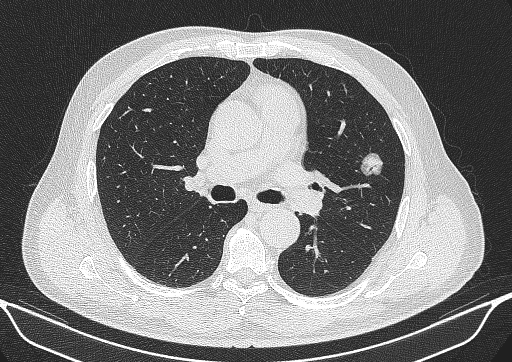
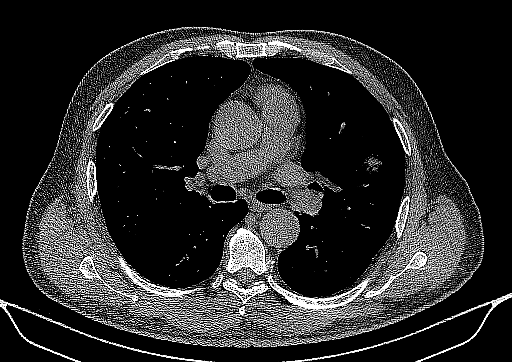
CT of the chest, axial image through the mid lungs, shown in a lung window and a soft-tissue window.
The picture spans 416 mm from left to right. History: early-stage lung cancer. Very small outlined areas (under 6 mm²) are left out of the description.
{"findings": "There is a solid nodule within the mid left lung, with aerated lung around it, measuring about 22 x 20 mm on this slice.", "impression": "In keeping with the known early-stage lung cancer."}